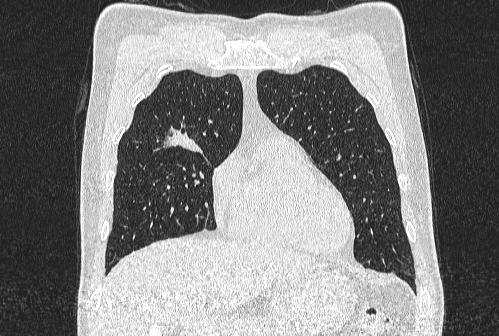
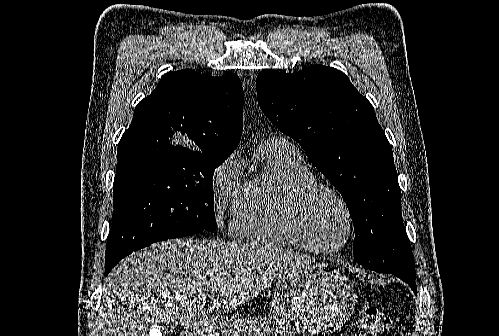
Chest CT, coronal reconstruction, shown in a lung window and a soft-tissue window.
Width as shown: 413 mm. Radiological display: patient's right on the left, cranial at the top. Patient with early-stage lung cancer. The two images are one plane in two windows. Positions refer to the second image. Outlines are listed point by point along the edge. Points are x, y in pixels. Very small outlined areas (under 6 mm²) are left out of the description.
On this image: A solid nodule is seen in the mid right lung, surrounded by aerated lung; it measures about 32 x 19 mm here. Outline: 172,127 176,128 177,130 181,130 182,132 184,130 189,137 196,142 197,145 200,147 200,150 192,151 189,149 186,149 180,145 172,145 167,148 164,144 164,139 167,138 169,130.
Summary: In keeping with the known early-stage lung cancer.